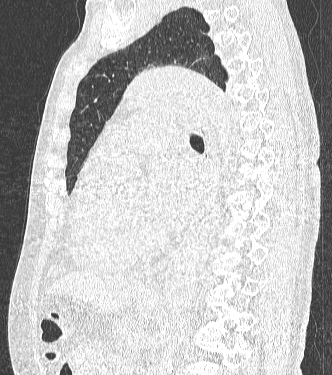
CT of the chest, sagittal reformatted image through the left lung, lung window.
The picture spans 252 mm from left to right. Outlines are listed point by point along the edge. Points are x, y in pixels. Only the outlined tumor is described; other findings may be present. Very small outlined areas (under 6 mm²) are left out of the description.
Two separate areas of tumor are outlined on this plane. The tumor lies within the upper left lung. Part 1 measures about 12 by 10 mm. Part 2 measures about 10 x 9 mm. Only the margin of the tumor lies in this plane. Part 1. Outline: 203,51 206,51 207,53 205,61 203,63 198,63 196,61 196,53 201,54. Part 2. Its outline runs through 195,41 204,42 204,48 202,49 193,48 193,42.